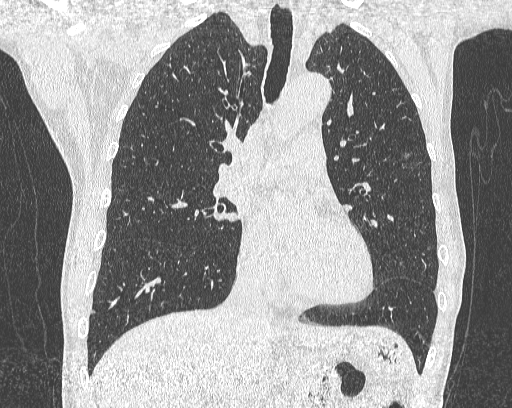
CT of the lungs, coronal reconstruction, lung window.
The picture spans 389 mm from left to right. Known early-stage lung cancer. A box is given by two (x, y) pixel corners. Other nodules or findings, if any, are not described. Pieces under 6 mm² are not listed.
There is a nodule within the mid left lung, with aerated lung around it, measuring about 16 by 14 mm on this plane. Location on the image: (400, 154)-(419, 171). In keeping with the known early-stage lung cancer.